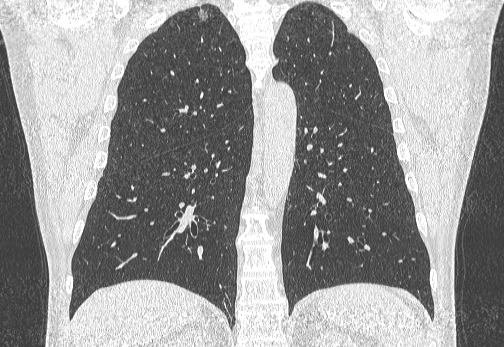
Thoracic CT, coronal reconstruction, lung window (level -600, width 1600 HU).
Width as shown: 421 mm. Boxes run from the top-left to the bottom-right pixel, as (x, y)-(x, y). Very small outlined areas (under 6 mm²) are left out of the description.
Findings: This plane shows a nodule within the upper right lung, with aerated lung around it, about 14 by 10 mm. Position: (196, 8)-(207, 23).
Summary: Primary lung cancer should be considered.